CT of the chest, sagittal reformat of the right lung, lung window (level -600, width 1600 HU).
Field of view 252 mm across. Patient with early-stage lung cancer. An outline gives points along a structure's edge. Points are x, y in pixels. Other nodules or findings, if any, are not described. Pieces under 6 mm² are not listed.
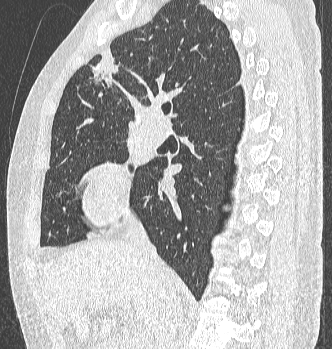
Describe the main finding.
A solid nodule is seen in the upper right lung, anteriorly; it measures about 34 by 26 mm here. This is the known early-stage lung cancer.
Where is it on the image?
Its edge follows 102,46 110,46 114,57 116,59 120,59 120,65 117,67 117,74 114,75 114,78 119,83 118,87 115,85 106,87 100,83 93,82 93,72 96,69 97,62 101,60 100,55 97,54 97,49 100,49.